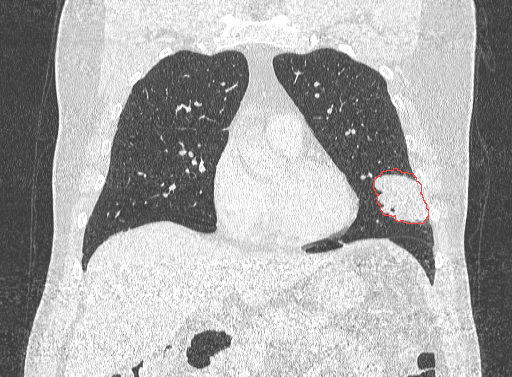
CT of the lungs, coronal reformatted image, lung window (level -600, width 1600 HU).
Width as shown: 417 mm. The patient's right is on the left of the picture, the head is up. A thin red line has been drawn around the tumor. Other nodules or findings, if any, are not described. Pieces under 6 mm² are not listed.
FINDINGS: Solid mass within the left lung, about 5.3 x 4.0 cm in this plane.
IMPRESSION: Concerning for primary lung cancer.